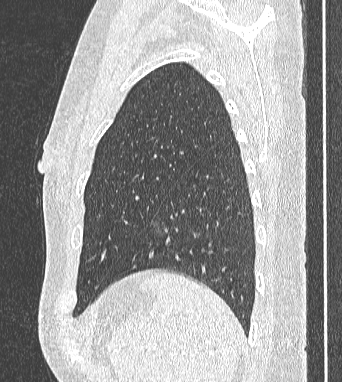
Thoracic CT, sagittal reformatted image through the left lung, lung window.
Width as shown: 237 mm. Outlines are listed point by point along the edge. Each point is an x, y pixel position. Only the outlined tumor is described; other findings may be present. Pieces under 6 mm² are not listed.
This plane shows a nodule in the lower left lung, surrounded by aerated lung, about 10 x 8 mm. This plane passes near the tumor's edge. Its edge follows 158,224 164,224 165,226 168,225 169,228 167,233 165,233 163,230 160,231.